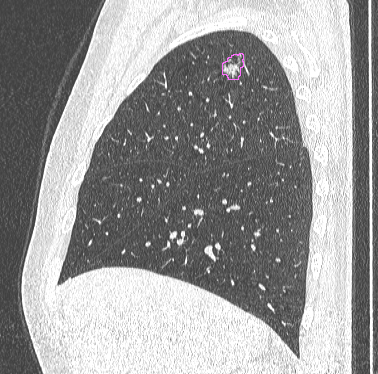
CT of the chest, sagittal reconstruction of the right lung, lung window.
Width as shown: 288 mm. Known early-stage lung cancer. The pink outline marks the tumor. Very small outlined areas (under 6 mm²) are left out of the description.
{"findings": "This plane shows a nodule within the upper right lung, with aerated lung around it, about 21 by 15 mm.", "impression": "This is the known early-stage lung cancer."}